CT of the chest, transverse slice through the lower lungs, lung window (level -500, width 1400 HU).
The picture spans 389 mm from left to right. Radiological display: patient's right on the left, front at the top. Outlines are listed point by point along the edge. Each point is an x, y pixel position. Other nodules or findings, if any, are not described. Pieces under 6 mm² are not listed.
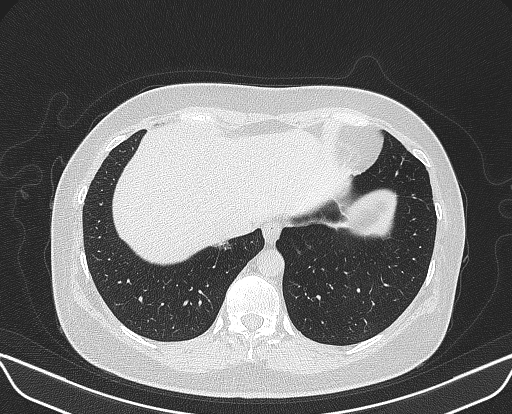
- Findings: This slice shows a nodule within the lower right lung, about 13 x 8 mm.
- Position: 226,241 231,243 229,247 230,249 228,251 217,249 217,246 215,245 216,244 217,246 219,244 218,242.
- Impression: Primary lung cancer should be considered.